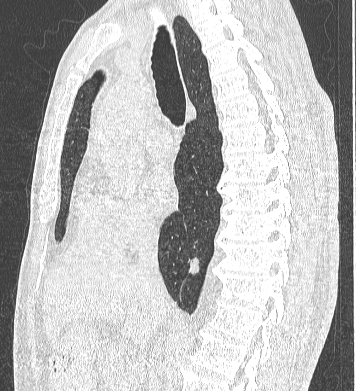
CT of the chest, sagittal reformatted image through the right lung, lung window (level -600, width 1600 HU).
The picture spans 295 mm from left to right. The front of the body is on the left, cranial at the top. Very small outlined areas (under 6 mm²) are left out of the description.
Solid nodule within the lower right lung, about 1.6 x 1.3 cm in this plane. Primary lung cancer should be considered.